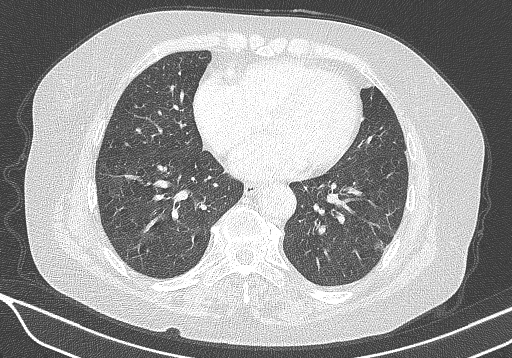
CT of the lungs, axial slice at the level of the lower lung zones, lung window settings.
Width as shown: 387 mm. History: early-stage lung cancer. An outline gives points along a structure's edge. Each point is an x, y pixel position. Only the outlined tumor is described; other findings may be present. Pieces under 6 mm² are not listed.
Nodule in the lower left lung, surrounded by aerated lung, posteriorly, about 12 by 8 mm in this plane. This slice lies near the upper end of the tumor. Its edge follows 374,233 376,236 379,235 381,237 380,239 381,244 378,248 376,245 374,247 373,246.